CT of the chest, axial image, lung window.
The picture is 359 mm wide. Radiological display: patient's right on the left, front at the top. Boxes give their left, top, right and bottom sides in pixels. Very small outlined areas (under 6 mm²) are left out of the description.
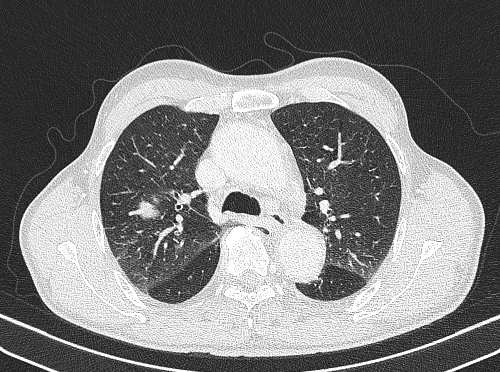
- Findings: There is a lesion within the right lung, with aerated lung around it, measuring about 2.2 x 2.0 cm on this slice. The tumor is larger on the slices below.
- Position: It lies within left=136, top=197, right=164, bottom=221.